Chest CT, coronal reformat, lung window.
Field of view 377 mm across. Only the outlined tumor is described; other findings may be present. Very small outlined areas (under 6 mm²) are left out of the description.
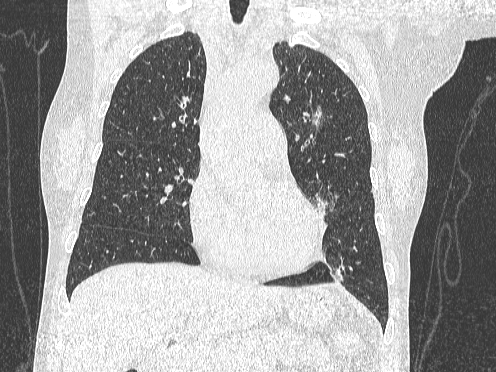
Nodule in the left lung, surrounded by aerated lung, about 21 x 17 mm in this plane. Suspicious for primary lung cancer.